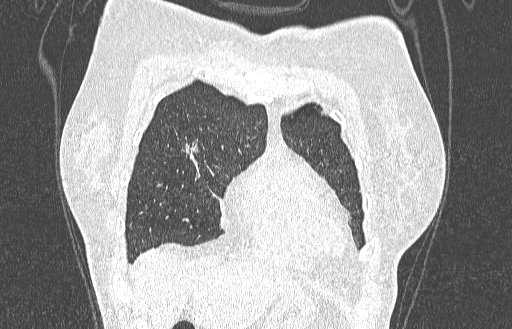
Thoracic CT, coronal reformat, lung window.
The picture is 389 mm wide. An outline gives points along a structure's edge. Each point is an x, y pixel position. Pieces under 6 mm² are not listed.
{"findings": "A nodule is seen in the mid right lung, surrounded by aerated lung; it measures about 14 by 11 mm here.", "position": "198,140 198,153 192,154 186,153 184,149 186,148 187,145 189,146 192,145 193,142.", "impression": "Suspicious for primary lung cancer."}